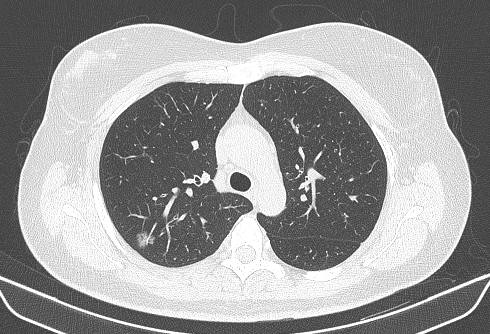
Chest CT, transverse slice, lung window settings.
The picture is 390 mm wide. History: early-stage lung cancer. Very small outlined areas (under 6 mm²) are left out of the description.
- Findings: This slice shows a nodule within the right lung, with aerated lung around it, toward the back, about 16 by 13 mm.
- Impression: In keeping with the known early-stage lung cancer.